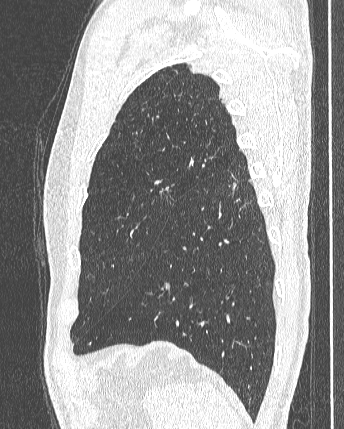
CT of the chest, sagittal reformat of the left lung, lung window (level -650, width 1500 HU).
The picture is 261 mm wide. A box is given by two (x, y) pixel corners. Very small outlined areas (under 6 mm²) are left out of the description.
On this image: The outlined tumor is cut in two separate parts on this plane. The tumor lies in the mid left lung, surrounded by aerated lung, toward the back. Part 1 measures about 7 x 5 mm. Part 2 measures about 4 x 4 mm. This plane passes near the tumor's edge. Part 1. It lies within (232, 182)-(237, 190). Part 2. Its bounding box is (233, 175)-(236, 178).